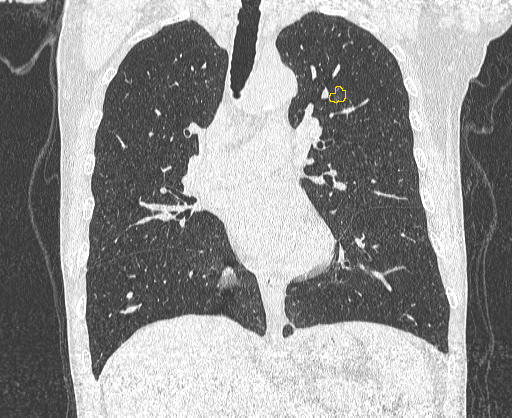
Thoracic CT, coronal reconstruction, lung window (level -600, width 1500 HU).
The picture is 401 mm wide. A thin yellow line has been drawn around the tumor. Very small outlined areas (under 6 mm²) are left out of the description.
Nodule in the upper left lung, surrounded by aerated lung, about 1.3 x 1.2 cm in this plane. Suspicious for primary lung cancer.